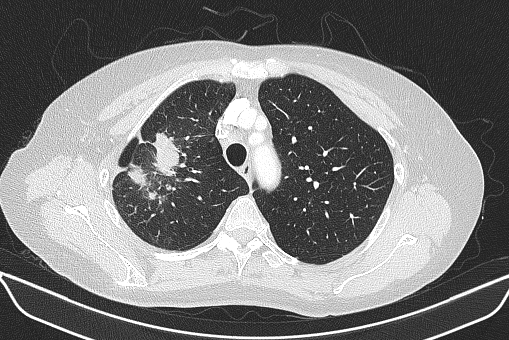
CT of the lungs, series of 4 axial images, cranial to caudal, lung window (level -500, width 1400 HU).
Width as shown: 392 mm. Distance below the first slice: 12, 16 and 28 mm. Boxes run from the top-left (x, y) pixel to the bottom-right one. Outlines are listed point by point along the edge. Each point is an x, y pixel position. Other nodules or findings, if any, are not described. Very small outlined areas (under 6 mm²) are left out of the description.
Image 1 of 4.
Two separate areas of tumor are outlined on this slice. The tumor lies within the upper right lung, with aerated lung around it. Part 1 measures about 47 by 36 mm. Part 2 measures about 4 x 4 mm. Part 1. Its edge follows 156,134 171,139 169,143 175,144 185,157 184,164 167,179 159,177 163,173 154,167 141,175 148,178 147,182 132,182 131,172 152,164 151,140. Part 2. Location on the image: (132, 166) to (134, 170).
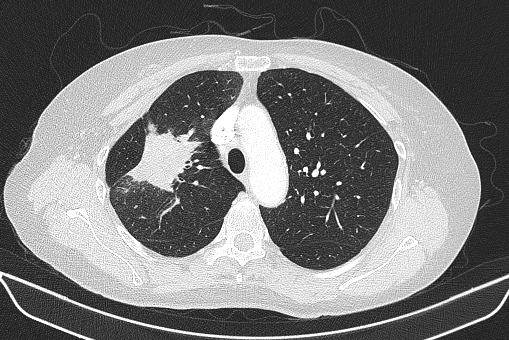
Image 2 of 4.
Solid mass within the upper right lung, with aerated lung around it, about 5.7 x 4.6 cm in this plane. Location on the image: (128, 133) to (194, 189).
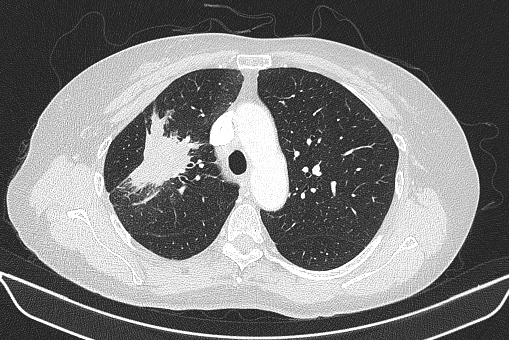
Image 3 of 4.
There is a solid mass within the right lung, with aerated lung around it, measuring about 60 x 52 mm on this slice. It lies within (125, 120) to (191, 189).
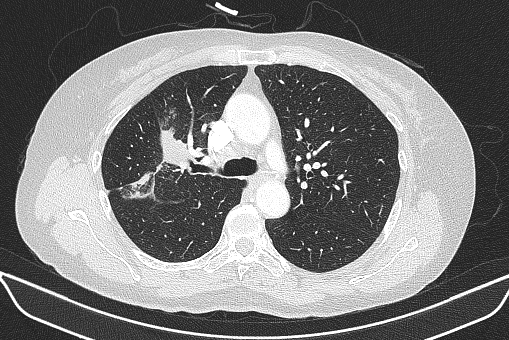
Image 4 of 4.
Three separate areas of tumor are outlined on this slice. The tumor lies within the right lung. Part 1 measures about 27 x 24 mm. Part 2 measures about 22 by 10 mm. Part 3 measures about 8 by 6 mm. Part 1. Its bounding box is (157, 137) to (184, 168). Part 2. Outline: 152,169 156,170 155,173 151,174 153,177 156,177 156,179 152,179 147,182 146,185 142,188 139,188 132,183 134,179 139,176 142,176 147,172 150,173. Part 3. Position: (163, 128) to (172, 134).
Impression: The solid mass measures 62 by 52 mm at its widest and spans 44 mm craniocaudally. Primary lung cancer should be considered.